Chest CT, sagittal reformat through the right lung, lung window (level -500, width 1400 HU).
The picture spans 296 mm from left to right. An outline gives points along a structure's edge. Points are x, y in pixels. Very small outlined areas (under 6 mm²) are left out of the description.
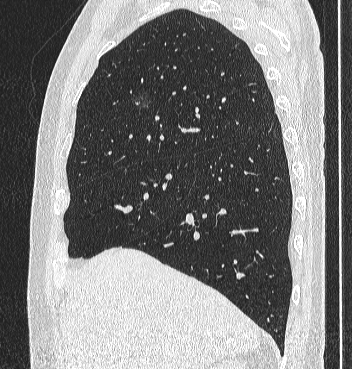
Findings: A lesion is seen within the right lung, with aerated lung around it; it measures about 1.5 x 1.5 cm here. Only the margin of the tumor lies in this plane. Its outline runs through 143,88 143,90 145,91 145,93 143,95 148,98 148,100 145,102 144,105 142,105 140,101 131,100 131,98 133,96 139,96 140,95 139,91 140,89.